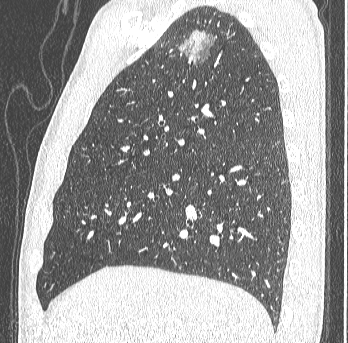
CT of the lungs, sagittal reconstruction through the right lung, lung window (level -650, width 1500 HU).
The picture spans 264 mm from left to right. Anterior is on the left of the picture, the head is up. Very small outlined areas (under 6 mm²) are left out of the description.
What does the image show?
This plane shows a lesion in the upper right lung, surrounded by aerated lung, about 30 by 26 mm. Primary lung cancer should be considered.